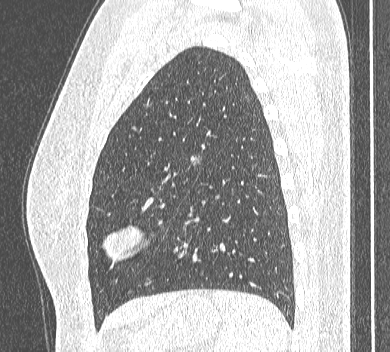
CT of the lungs, sagittal reconstruction through the left lung, lung window settings.
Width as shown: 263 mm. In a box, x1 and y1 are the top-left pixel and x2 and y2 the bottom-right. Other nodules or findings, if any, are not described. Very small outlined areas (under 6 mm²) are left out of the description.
Nodule within the mid left lung, with aerated lung around it, about 13 x 9 mm in this plane. Its bounding box is x1=189 y1=151 x2=203 y2=168. Concerning for primary lung cancer.